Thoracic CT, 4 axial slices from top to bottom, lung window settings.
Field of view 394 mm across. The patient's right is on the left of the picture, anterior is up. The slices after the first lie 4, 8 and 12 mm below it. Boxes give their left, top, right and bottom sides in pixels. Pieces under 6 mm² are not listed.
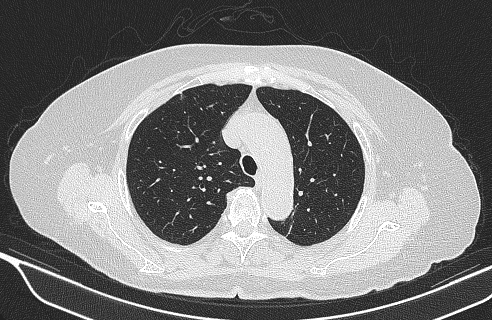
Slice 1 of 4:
This slice shows a nodule within the upper right lung, toward the front, about 7 by 6 mm. This slice lies near the upper end of the tumor. Position: left=178, top=94, right=184, bottom=101.
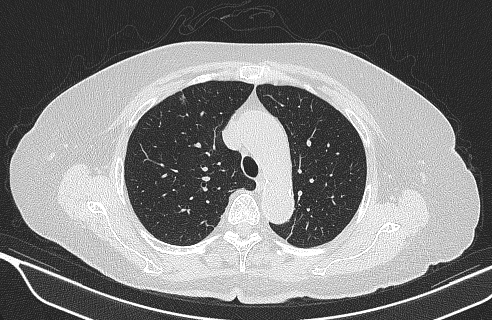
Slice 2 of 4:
There is a nodule in the upper right lung, toward the front, measuring about 12 x 8 mm on this slice. It lies within left=178, top=92, right=187, bottom=105.
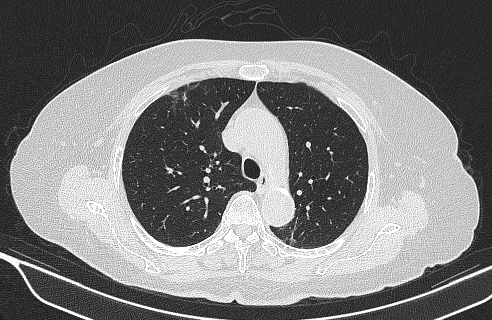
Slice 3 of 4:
Ground-glass nodule in the upper right lung, surrounded by aerated lung, toward the front, about 18 by 13 mm in this plane.
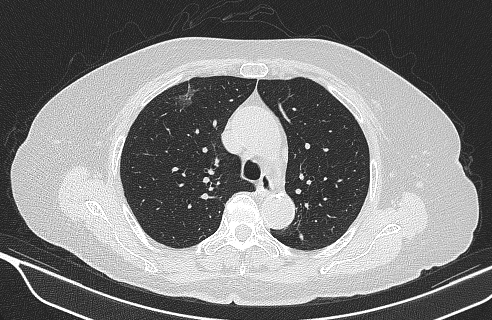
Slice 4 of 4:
It measures about 25 by 22 mm on this slice.
Impression: Ground-glass nodule measuring 25 x 22 mm on its widest slice and 23 mm from top to bottom, volume about 2.7 mL. Suspicious for primary lung cancer.